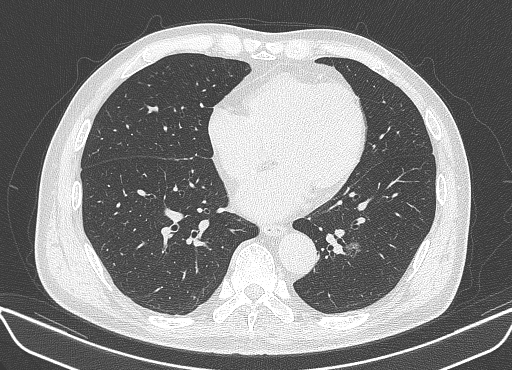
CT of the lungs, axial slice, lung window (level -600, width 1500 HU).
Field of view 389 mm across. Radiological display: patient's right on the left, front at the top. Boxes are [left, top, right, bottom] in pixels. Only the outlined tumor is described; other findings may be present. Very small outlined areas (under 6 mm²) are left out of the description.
Nodule within the lower left lung, with aerated lung around it, toward the back, about 15 by 14 mm in this plane. It lies within [345, 241, 362, 258]. Concerning for primary lung cancer.